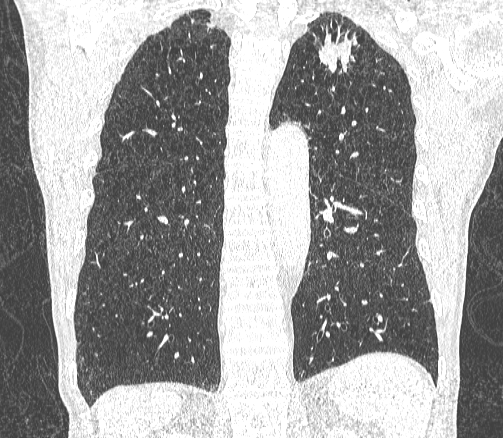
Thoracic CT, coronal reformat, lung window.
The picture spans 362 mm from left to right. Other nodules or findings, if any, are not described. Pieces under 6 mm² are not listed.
On this image: Solid nodule within the upper left lung, with aerated lung around it, about 27 x 26 mm in this plane.
Conclusion: Concerning for primary lung cancer.